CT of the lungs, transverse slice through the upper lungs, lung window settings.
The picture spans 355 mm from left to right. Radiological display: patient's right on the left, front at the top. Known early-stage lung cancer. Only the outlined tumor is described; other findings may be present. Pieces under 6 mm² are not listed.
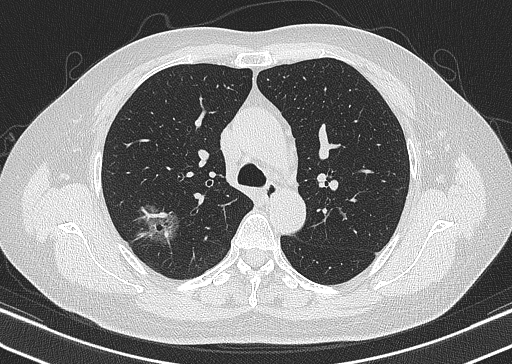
This slice shows a mass in the upper right lung, surrounded by aerated lung, posteriorly, about 32 x 28 mm. This is the known early-stage lung cancer.